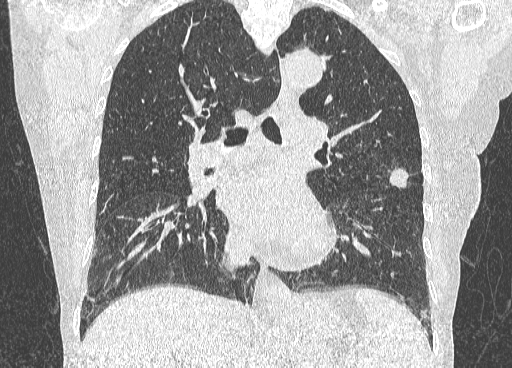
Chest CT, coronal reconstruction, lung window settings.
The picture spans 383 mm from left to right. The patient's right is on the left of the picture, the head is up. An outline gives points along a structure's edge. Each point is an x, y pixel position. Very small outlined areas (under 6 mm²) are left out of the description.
{"findings": "There is a solid nodule within the mid left lung, with aerated lung around it, measuring about 19 x 17 mm on this plane.", "position": "Its edge follows (398, 168) (403, 168) (406, 171) (407, 178) (409, 180) (409, 186) (405, 190) (402, 190) (398, 186) (396, 187) (394, 185) (393, 186) (389, 185) (390, 178) (389, 171) (391, 170) (394, 171) (397, 170).", "impression": "Primary lung cancer should be considered."}